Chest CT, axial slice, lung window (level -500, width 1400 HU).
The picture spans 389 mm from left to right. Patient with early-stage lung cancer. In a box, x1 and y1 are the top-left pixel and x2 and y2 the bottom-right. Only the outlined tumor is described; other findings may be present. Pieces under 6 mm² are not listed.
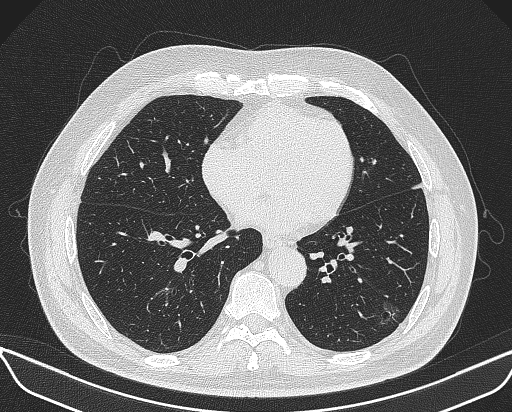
- Findings: A nodule is seen in the left lung, surrounded by aerated lung, posteriorly; it measures about 17 by 15 mm here.
- Position: x1=381 y1=303 x2=399 y2=324.
- Impression: This is the known early-stage lung cancer.